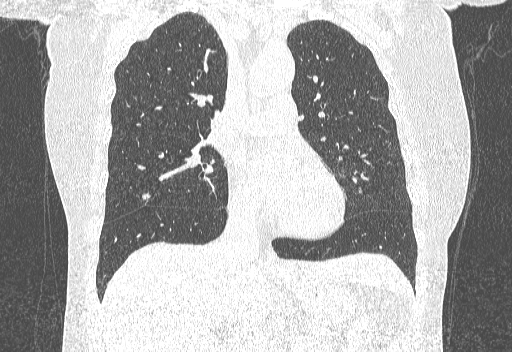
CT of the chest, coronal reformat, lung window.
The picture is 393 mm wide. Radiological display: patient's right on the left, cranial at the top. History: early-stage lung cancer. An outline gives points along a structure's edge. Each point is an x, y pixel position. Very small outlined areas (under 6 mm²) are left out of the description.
A nodule is seen in the right lung, surrounded by aerated lung; it measures about 10 by 8 mm here. Its edge follows 143,190 150,190 149,201 147,202 144,201 141,196 141,193 143,192. This is the known early-stage lung cancer.